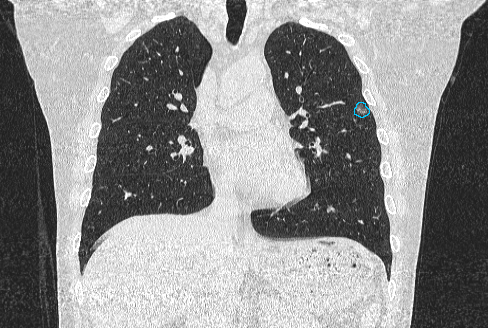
CT of the chest, coronal reformat, lung window settings.
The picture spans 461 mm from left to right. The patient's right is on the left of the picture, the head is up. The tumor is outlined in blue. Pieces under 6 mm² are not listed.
FINDINGS: This plane shows a nodule within the left lung, about 14 x 14 mm.
Conclusion: Suspicious for primary lung cancer.